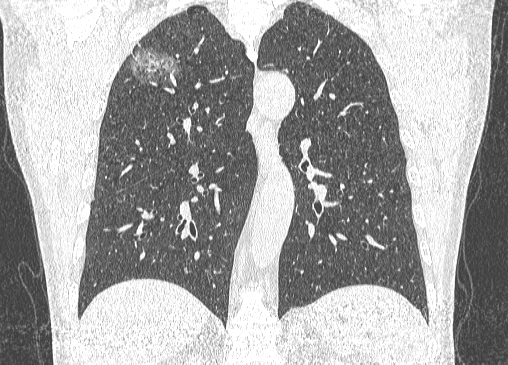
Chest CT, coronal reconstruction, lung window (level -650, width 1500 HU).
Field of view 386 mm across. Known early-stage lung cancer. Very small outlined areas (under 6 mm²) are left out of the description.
- Findings: This plane shows a mass within the upper right lung, about 43 x 32 mm.
- Impression: In keeping with the known early-stage lung cancer.